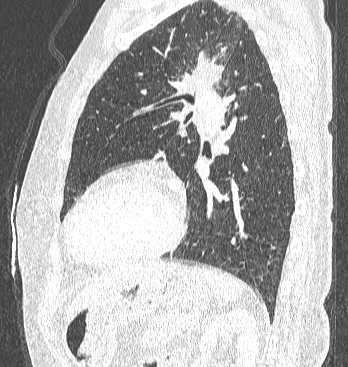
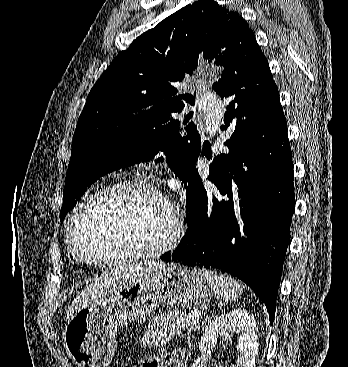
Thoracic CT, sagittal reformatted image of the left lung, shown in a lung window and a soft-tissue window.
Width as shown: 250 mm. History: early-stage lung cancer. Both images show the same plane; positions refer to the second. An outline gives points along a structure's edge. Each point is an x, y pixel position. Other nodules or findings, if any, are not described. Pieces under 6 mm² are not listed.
This plane shows a solid mass in the upper left lung, about 39 by 27 mm. It has a median attenuation of about 20 HU. Its edge follows 203,50 208,56 216,57 217,63 222,65 223,70 215,79 211,91 204,96 200,96 198,99 194,98 191,101 188,101 185,96 180,94 182,88 181,82 184,75 187,72 192,74 198,61 203,59. This is the known early-stage lung cancer.